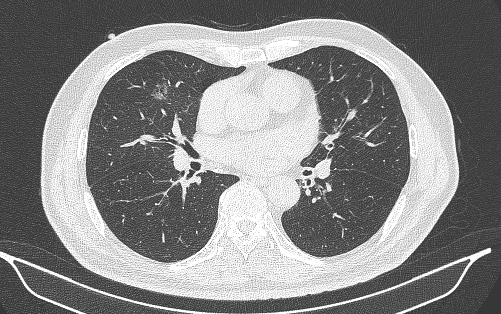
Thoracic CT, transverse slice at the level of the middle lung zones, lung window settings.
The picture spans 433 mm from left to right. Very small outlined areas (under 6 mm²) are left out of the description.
FINDINGS: This slice shows a pure ground-glass nodule within the mid right lung, with aerated lung around it, anteriorly, about 18 x 14 mm.
Summary: Concerning for primary lung cancer.